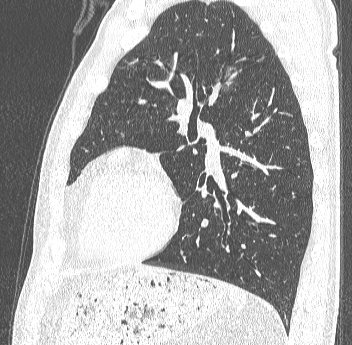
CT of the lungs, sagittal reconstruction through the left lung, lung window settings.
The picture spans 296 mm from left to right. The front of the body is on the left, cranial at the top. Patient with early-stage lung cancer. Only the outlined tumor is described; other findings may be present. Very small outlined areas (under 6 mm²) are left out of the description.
{"findings": "There is a nodule within the upper left lung, with aerated lung around it, measuring about 27 x 17 mm on this plane.", "impression": "In keeping with the known early-stage lung cancer."}